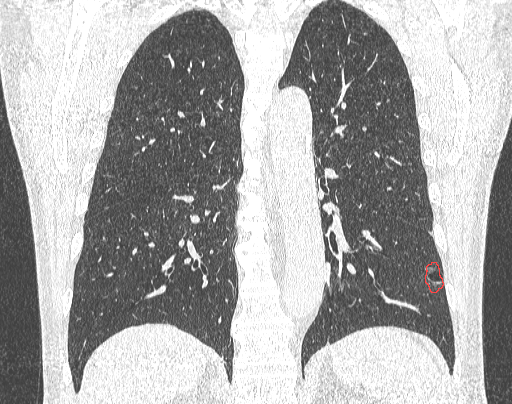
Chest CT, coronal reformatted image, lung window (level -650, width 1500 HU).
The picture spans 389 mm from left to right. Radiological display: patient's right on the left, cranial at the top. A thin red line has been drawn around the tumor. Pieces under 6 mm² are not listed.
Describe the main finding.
There is a lesion within the lower left lung, measuring about 22 by 14 mm on this plane. This plane passes near the tumor's edge.